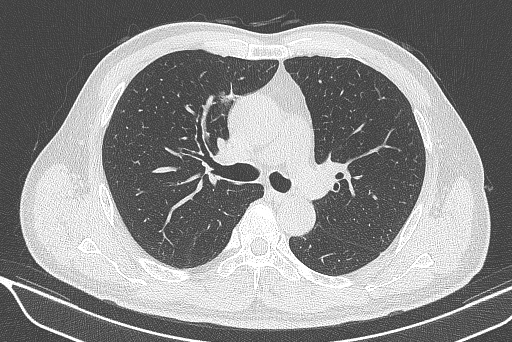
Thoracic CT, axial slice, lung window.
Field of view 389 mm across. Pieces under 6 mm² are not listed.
Findings: Nodule in the mid right lung, toward the front, about 23 x 16 mm in this plane.
Conclusion: Primary lung cancer should be considered.